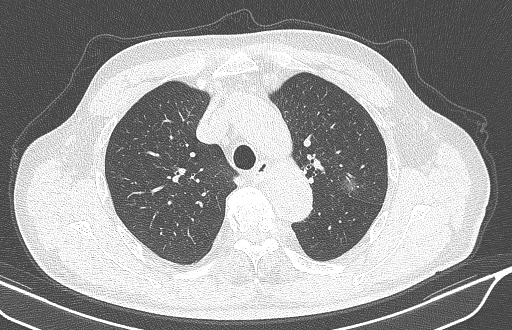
Thoracic CT, axial image through the upper lungs, lung window settings.
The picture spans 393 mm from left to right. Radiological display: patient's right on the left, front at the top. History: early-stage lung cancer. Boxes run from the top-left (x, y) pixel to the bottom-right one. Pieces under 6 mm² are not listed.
FINDINGS: This slice shows a nodule in the upper left lung, surrounded by aerated lung, about 1.7 x 1.3 cm. Position: (342, 176) to (363, 193).
Summary: This is the known early-stage lung cancer.